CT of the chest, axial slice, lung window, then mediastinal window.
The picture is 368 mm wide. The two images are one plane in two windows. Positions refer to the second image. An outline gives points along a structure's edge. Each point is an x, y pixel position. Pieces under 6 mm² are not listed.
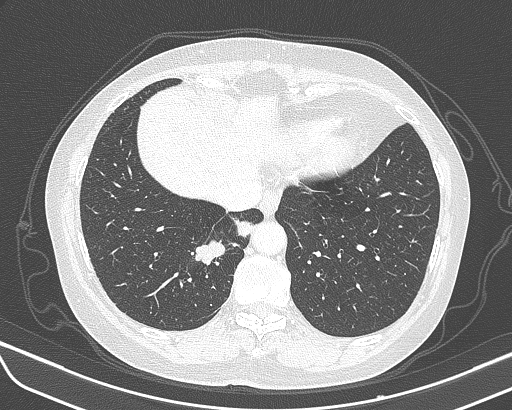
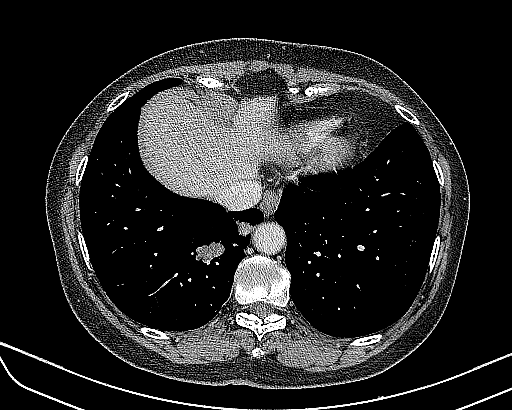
Findings: There is a solid lesion in the lower right lung, measuring about 2.4 x 1.9 cm on this slice. It has a median density of about 30 HU. Outline: (212, 239) (216, 239) (218, 243) (226, 249) (219, 254) (220, 257) (216, 263) (209, 261) (203, 265) (200, 261) (198, 262) (196, 260) (196, 255) (193, 250) (195, 248) (198, 249) (205, 243) (208, 244).
Conclusion: Suspicious for primary lung cancer.